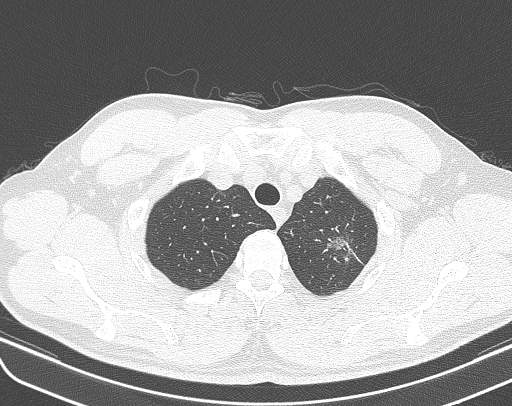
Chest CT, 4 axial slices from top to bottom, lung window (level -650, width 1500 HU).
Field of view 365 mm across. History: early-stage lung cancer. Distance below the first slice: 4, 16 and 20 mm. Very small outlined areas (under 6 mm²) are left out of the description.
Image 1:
Nodule in the upper left lung, surrounded by aerated lung, about 18 by 13 mm in this plane.
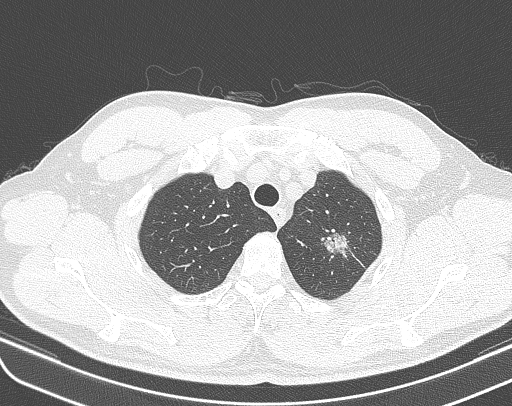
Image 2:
It measures about 19 by 17 mm on this slice.
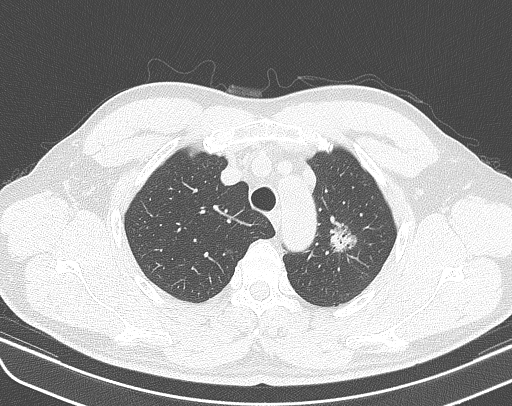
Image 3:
The nodule measures about 22 x 21 mm here.
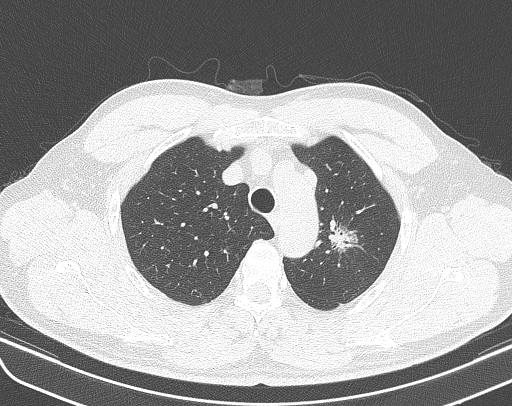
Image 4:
It measures about 2.2 x 2.1 cm on this slice.
IMPRESSION: The nodule measures 2.2 x 2.1 cm at its widest and spans 31 mm craniocaudally. In keeping with the known early-stage lung cancer.